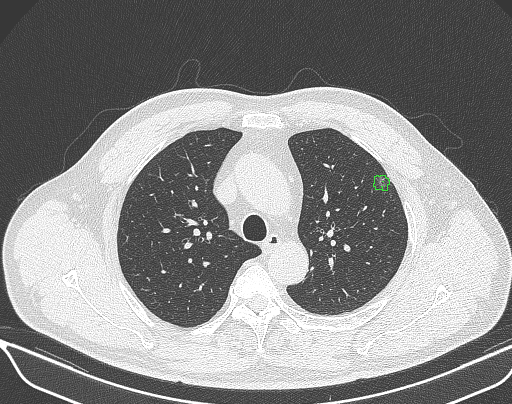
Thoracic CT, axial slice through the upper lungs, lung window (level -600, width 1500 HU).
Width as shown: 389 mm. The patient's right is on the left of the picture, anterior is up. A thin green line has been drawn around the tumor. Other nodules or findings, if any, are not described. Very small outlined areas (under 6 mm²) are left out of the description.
- Findings: This slice shows a nodule in the upper left lung, anteriorly, about 13 by 12 mm.
- Impression: Concerning for primary lung cancer.